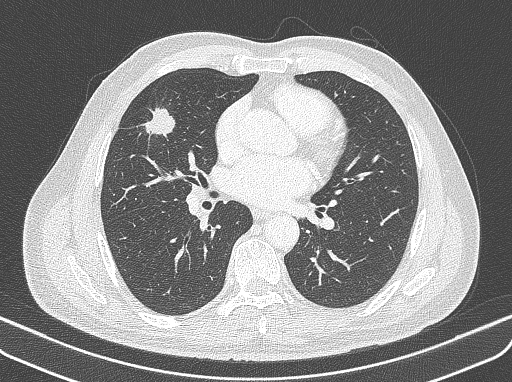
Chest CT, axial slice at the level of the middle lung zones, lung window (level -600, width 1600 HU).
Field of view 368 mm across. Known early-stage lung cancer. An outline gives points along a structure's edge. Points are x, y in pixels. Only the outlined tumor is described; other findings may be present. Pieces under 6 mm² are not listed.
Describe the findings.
A solid nodule is seen in the mid right lung, surrounded by aerated lung, toward the front; it measures about 2.3 x 2.2 cm here. In keeping with the known early-stage lung cancer.
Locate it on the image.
Its edge follows 155,108 168,110 174,119 175,124 172,130 167,135 163,134 160,137 157,134 151,135 147,133 147,130 144,125 145,123 152,119 153,117 152,113 155,110.